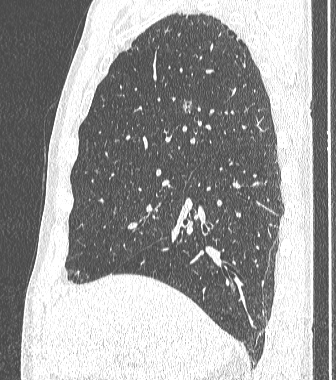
Thoracic CT, sagittal reformatted image of the right lung, lung window.
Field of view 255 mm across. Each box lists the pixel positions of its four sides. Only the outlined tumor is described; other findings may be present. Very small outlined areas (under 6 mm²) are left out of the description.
On this image: Nodule within the upper right lung, with aerated lung around it, about 1.6 x 1.0 cm in this plane. Location on the image: left=183, top=96, right=193, bottom=114.
IMPRESSION: Concerning for primary lung cancer.